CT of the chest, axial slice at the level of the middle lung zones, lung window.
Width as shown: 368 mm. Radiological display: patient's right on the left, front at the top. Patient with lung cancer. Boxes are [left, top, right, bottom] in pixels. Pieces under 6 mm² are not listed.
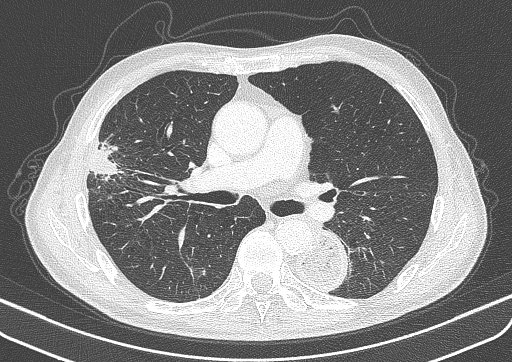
Description: This slice shows a lesion within the mid right lung, about 2.6 x 2.3 cm. It lies within [90, 143, 118, 175].
IMPRESSION: In keeping with the known lung cancer.